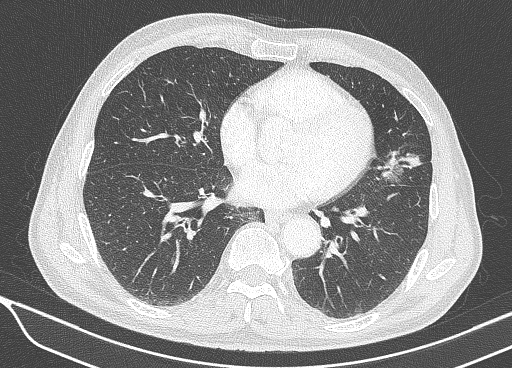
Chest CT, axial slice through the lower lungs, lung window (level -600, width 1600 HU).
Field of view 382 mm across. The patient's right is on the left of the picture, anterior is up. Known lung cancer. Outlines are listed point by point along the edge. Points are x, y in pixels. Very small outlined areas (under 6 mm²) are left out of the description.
{"findings": "Mass in the lower left lung, surrounded by aerated lung, about 31 x 24 mm in this plane.", "position": "Its outline runs through 395,155 404,159 412,157 417,159 417,168 413,170 406,170 404,182 399,183 397,187 393,186 393,182 390,180 389,175 382,174 377,168 377,164 379,162 386,162 388,158.", "impression": "In keeping with the known lung cancer."}